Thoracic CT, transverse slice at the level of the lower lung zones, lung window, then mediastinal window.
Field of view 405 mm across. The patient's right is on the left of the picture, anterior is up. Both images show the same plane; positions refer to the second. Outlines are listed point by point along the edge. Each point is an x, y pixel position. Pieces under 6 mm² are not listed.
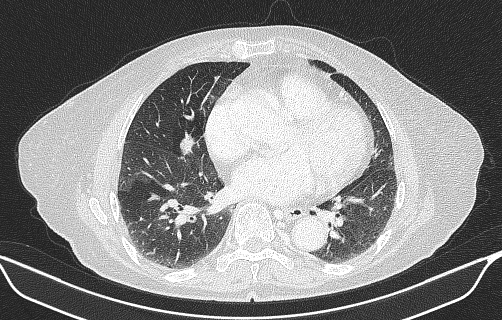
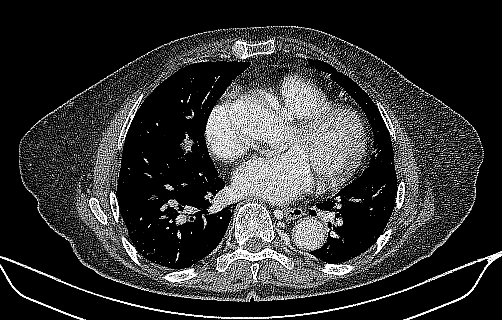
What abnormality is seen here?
There is a solid nodule in the lower right lung, surrounded by aerated lung, measuring about 2.2 x 1.6 cm on this slice. Primary lung cancer should be considered.
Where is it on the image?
Its edge follows 186,133 188,133 191,137 192,136 195,137 196,139 195,145 190,147 194,148 195,150 195,156 193,158 186,155 184,156 181,154 179,150 180,148 179,142.